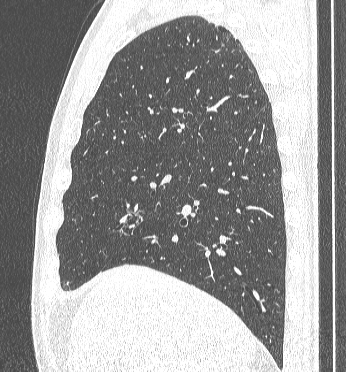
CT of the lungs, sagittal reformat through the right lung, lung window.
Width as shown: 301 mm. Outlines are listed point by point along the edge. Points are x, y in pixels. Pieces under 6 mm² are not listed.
Description: Nodule in the lower right lung, surrounded by aerated lung, about 28 x 20 mm in this plane. Its edge follows 134,208 137,209 138,211 144,215 144,220 138,223 138,227 134,232 133,236 131,237 122,236 122,234 119,233 118,231 120,223 120,217 124,215 126,212 131,211.
Conclusion: Suspicious for primary lung cancer.